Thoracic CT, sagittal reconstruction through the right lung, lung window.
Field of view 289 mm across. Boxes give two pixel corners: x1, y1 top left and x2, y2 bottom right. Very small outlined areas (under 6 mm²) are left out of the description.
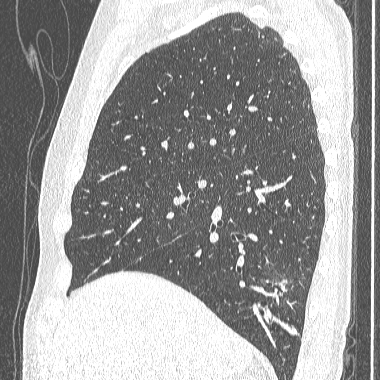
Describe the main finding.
Two separate areas of tumor are outlined on this plane. The tumor lies within the lower right lung, with aerated lung around it, posteriorly. Part 1 measures about 1.2 x 1.0 cm. Part 2 measures about 5 x 3 mm. Only the margin of the tumor lies in this plane.
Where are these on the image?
Part 1. Location on the image: x1=277 y1=279 x2=287 y2=293. Part 2. It lies within x1=274 y1=287 x2=277 y2=293.